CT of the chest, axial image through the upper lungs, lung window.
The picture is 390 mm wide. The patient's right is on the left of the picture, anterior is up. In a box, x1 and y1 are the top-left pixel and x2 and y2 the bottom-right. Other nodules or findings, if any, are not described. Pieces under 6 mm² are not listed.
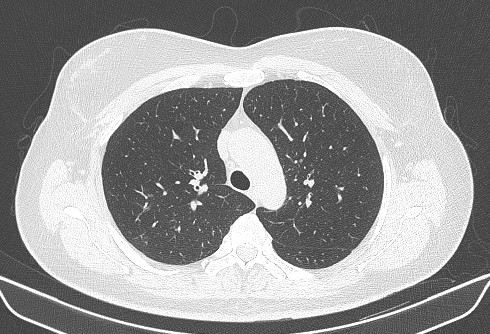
FINDINGS: There is a nodule within the upper right lung, with aerated lung around it, posteriorly, measuring about 13 by 10 mm on this slice. Position: x1=138 y1=234 x2=149 y2=249.
Summary: Concerning for primary lung cancer.